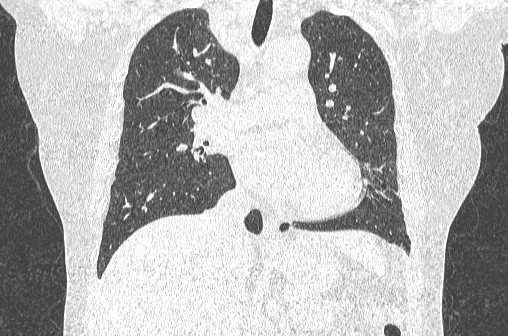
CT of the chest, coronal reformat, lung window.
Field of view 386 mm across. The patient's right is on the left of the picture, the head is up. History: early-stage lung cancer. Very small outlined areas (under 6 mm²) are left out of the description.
Findings: There is a nodule in the upper right lung, surrounded by aerated lung, measuring about 1.6 x 1.3 cm on this plane.
IMPRESSION: This is the known early-stage lung cancer.